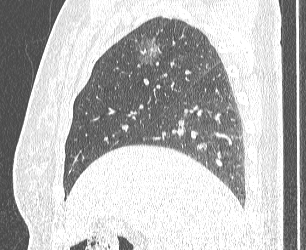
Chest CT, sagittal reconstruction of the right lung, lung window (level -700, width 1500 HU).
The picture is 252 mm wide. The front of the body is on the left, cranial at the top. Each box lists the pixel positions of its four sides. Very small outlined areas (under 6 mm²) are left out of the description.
FINDINGS: There is a nodule in the upper right lung, surrounded by aerated lung, measuring about 2.7 x 2.2 cm on this plane. Location on the image: left=137, top=36, right=163, bottom=67.
Conclusion: Concerning for primary lung cancer.